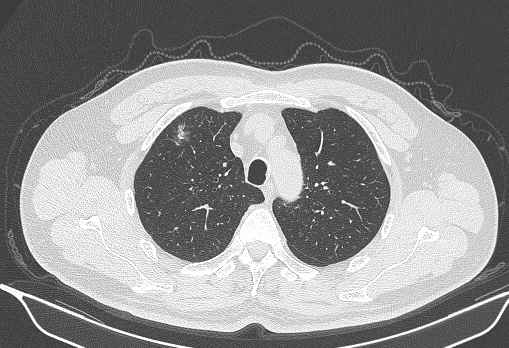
CT of the chest, axial image, lung window.
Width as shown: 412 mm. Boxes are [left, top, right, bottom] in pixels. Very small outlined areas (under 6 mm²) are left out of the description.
{"findings": "Nodule in the upper right lung, surrounded by aerated lung, anteriorly, about 17 x 15 mm in this plane.", "position": "[172, 124, 189, 144].", "impression": "Primary lung cancer should be considered."}